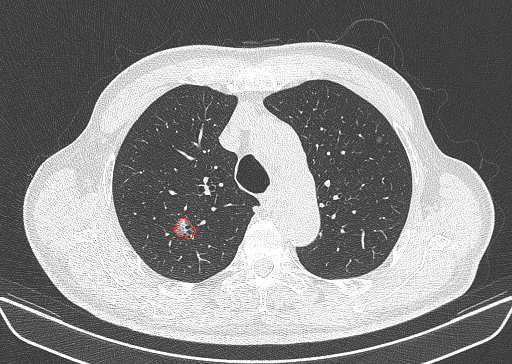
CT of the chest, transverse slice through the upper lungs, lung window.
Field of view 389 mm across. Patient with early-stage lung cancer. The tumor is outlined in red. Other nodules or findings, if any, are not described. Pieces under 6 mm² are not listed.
Nodule in the upper right lung, surrounded by aerated lung, toward the back, about 16 by 13 mm in this plane. In keeping with the known early-stage lung cancer.